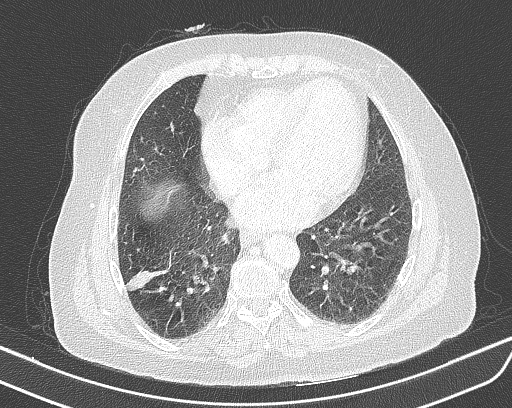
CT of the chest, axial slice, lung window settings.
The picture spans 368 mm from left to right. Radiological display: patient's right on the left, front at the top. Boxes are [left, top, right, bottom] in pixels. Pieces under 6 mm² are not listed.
Description: This slice shows a lesion within the lower right lung, with aerated lung around it, toward the back, about 26 by 13 mm. This slice lies near the lower end of the tumor. Location on the image: [129, 270, 160, 288].